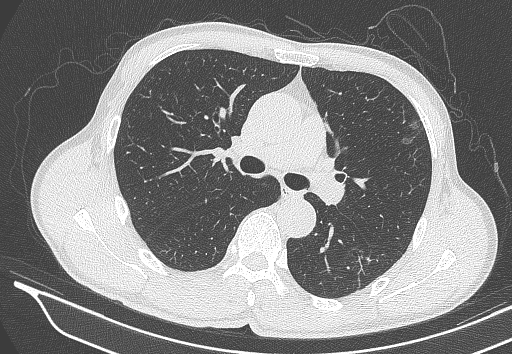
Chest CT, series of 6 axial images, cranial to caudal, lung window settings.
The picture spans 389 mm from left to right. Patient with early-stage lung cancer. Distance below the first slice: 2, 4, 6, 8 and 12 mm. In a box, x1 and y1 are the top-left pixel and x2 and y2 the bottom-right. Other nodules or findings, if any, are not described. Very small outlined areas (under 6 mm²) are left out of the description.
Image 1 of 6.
The outlined tumor is cut in two separate parts on this slice. The tumor lies in the mid left lung. Part 1 measures about 12 x 10 mm. Part 2 measures about 9 by 7 mm. Part 1. Position: x1=411 y1=120 x2=420 y2=134. Part 2. Its bounding box is x1=403 y1=136 x2=413 y2=143.
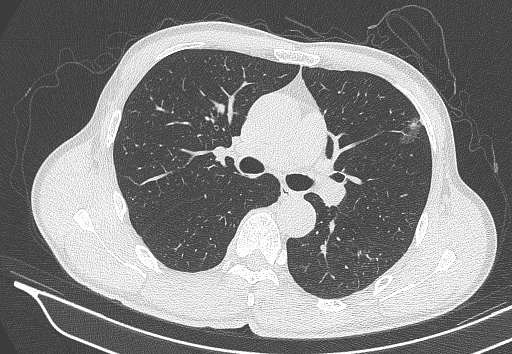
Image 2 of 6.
There is a nodule within the mid left lung, measuring about 22 by 15 mm on this slice.
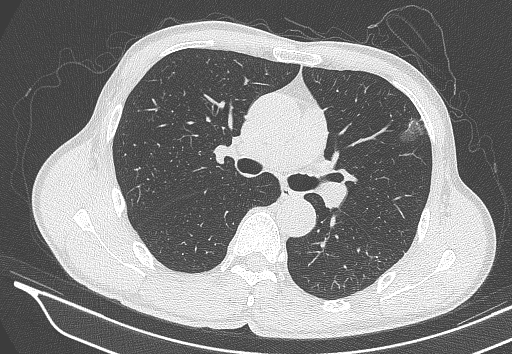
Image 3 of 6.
Nodule within the mid left lung, with aerated lung around it, about 2.2 x 1.7 cm in this plane.
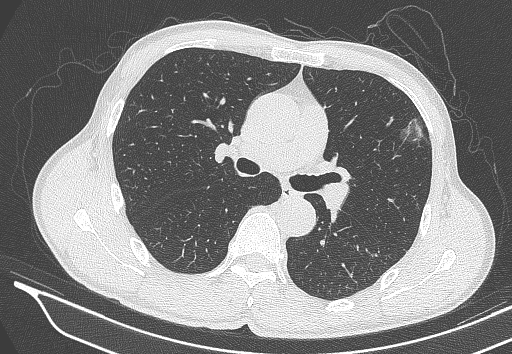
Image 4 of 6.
The nodule measures about 22 x 17 mm here.
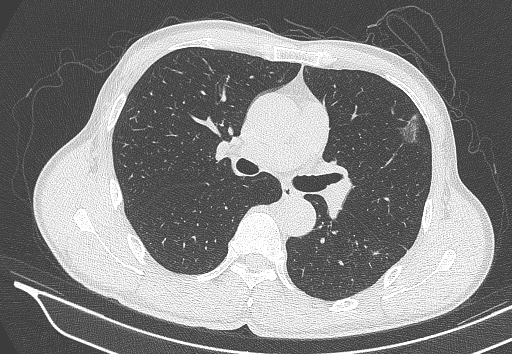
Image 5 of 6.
At this level it is about 2.1 x 1.7 cm.
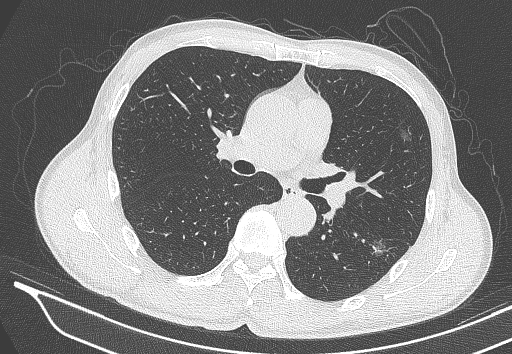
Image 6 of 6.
At this level it is about 1.4 x 1.1 cm. This slice lies near the lower end of the tumor. It lies within x1=400 y1=127 x2=412 y2=143.
Impression: Nodule measuring 22 x 17 mm on its widest slice and 17 mm from top to bottom, volume about 2.7 mL. This is the known early-stage lung cancer.